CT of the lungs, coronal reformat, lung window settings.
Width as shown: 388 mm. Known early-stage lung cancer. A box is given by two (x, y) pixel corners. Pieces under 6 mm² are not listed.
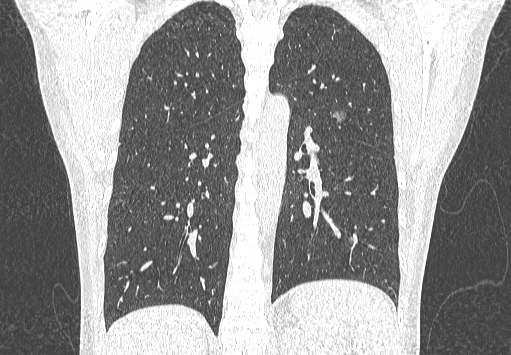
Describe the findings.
This plane shows a nodule in the left lung, surrounded by aerated lung, about 13 x 11 mm. In keeping with the known early-stage lung cancer.
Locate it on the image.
Location on the image: (332, 109)-(344, 124).